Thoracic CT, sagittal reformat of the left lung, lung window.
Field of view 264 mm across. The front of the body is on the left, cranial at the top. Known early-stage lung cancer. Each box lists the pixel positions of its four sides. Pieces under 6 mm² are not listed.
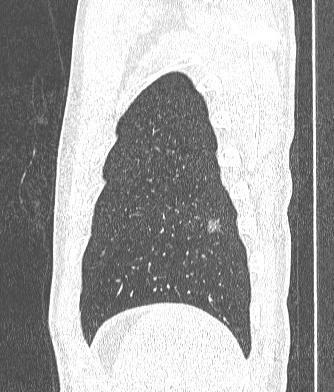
On this image: Nodule in the lower left lung, surrounded by aerated lung, toward the back, about 16 x 15 mm in this plane. Its bounding box is left=205, top=216, right=220, bottom=233.
IMPRESSION: This is the known early-stage lung cancer.